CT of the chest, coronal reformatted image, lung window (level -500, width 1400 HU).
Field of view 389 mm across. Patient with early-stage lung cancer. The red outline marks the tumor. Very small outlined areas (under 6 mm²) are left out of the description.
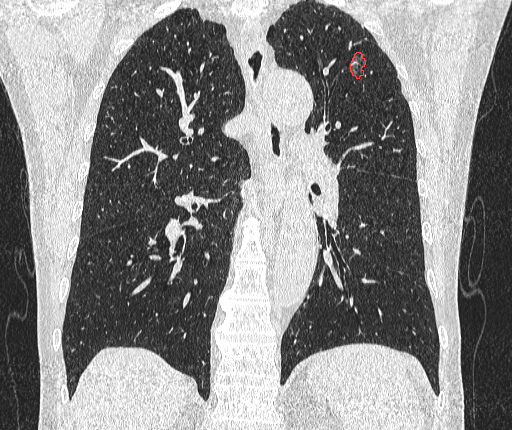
Description: There is a nodule within the upper left lung, with aerated lung around it, measuring about 19 x 10 mm on this plane.
Summary: This is the known early-stage lung cancer.